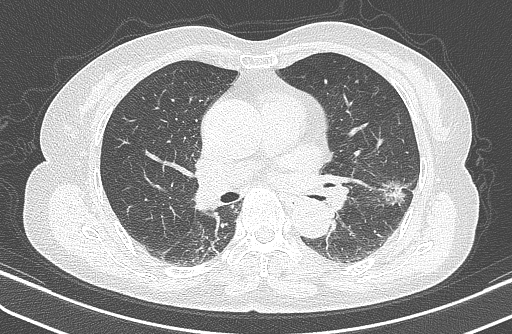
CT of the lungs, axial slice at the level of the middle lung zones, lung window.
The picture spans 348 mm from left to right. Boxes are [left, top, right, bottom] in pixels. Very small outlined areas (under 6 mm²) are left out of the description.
{"findings": "A nodule is seen within the mid left lung, with aerated lung around it; it measures about 20 by 19 mm here.", "position": "[381, 181, 407, 205].", "impression": "Primary lung cancer should be considered."}